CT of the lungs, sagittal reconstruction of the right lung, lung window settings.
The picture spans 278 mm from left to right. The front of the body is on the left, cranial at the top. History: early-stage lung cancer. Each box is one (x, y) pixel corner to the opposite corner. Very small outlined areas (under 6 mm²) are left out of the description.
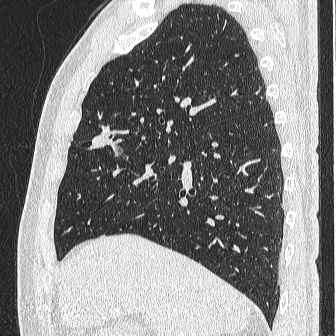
- Findings: This plane shows a solid nodule in the mid right lung, surrounded by aerated lung, anteriorly, about 26 by 18 mm.
- Position: It lies within (89, 128) to (115, 149).
- Impression: This is the known early-stage lung cancer.